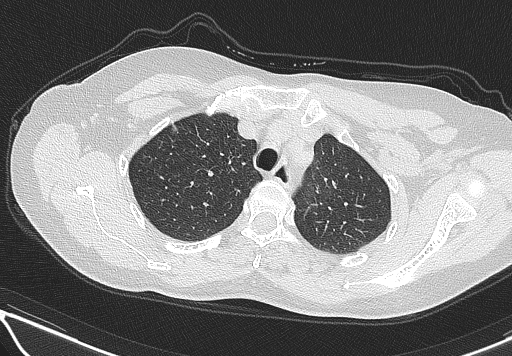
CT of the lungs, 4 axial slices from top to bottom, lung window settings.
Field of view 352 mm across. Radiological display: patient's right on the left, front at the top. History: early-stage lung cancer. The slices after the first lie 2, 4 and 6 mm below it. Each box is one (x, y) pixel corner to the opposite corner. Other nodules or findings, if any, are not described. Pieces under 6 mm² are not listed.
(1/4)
This slice shows a nodule within the upper right lung, anteriorly, about 10 by 8 mm. Location on the image: (170, 125) to (181, 135).
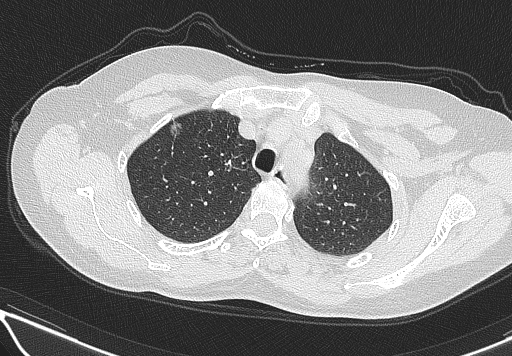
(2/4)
There is a nodule in the upper right lung, surrounded by aerated lung, anteriorly, measuring about 1.2 x 1.0 cm on this slice. Position: (169, 122) to (183, 137).
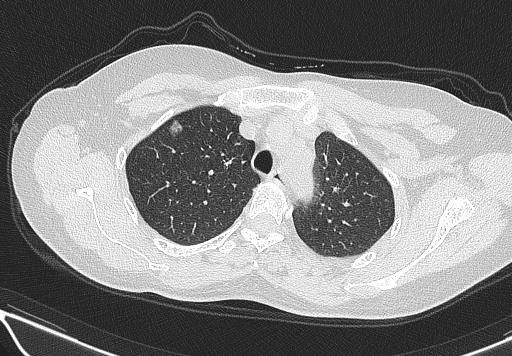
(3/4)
At this level it is about 12 x 9 mm. Position: (169, 120) to (181, 135).
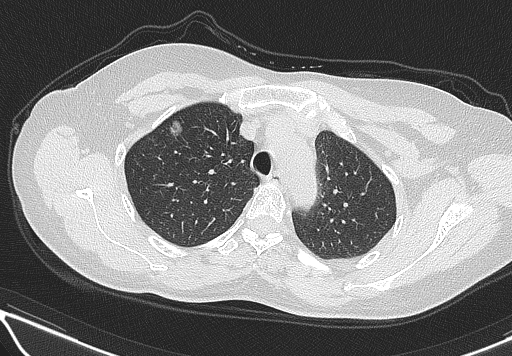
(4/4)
It measures about 11 by 10 mm on this slice. It lies within (169, 121) to (183, 136).
Summary: Nodule measuring 1.2 x 1.0 cm on its widest slice and 13 mm from top to bottom, volume about 0.68 mL. This is the known early-stage lung cancer.